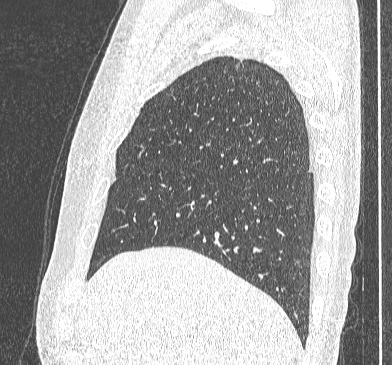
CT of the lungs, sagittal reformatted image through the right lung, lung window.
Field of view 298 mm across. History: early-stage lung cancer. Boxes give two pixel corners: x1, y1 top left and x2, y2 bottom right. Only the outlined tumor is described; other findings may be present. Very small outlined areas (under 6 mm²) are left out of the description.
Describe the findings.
There is a lesion in the upper right lung, surrounded by aerated lung, measuring about 8 x 6 mm on this plane. This plane passes near the tumor's edge.
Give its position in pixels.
Its bounding box is x1=235 y1=62 x2=240 y2=70.